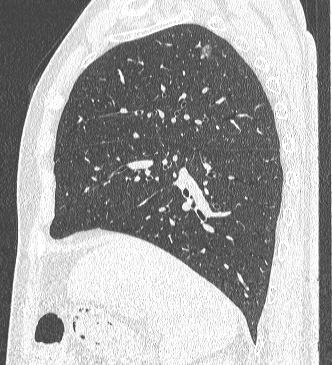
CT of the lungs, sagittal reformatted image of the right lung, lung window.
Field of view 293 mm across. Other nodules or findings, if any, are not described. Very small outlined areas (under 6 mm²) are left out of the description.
On this image: This plane shows a nodule in the upper right lung, surrounded by aerated lung, about 15 x 10 mm.
IMPRESSION: Suspicious for primary lung cancer.